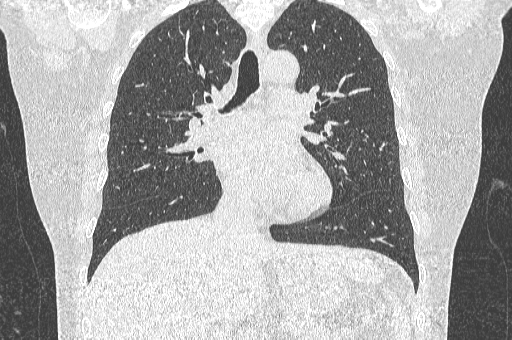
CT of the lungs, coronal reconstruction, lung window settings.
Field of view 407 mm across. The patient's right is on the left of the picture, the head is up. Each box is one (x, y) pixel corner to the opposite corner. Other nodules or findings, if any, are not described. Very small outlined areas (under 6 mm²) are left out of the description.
Description: There is a nodule in the upper right lung, measuring about 6 by 5 mm on this plane. This plane passes near the tumor's edge. Position: (225, 58) to (231, 64).